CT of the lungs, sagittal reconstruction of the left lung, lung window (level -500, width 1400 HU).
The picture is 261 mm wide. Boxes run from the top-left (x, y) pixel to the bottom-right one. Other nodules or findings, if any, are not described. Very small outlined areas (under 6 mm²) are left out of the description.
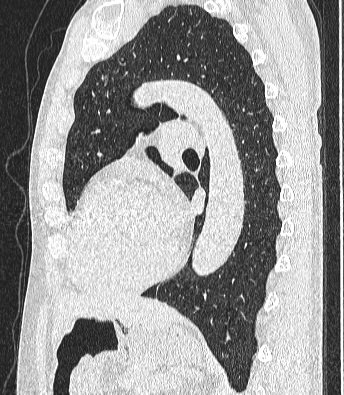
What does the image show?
A nodule is seen within the upper left lung, with aerated lung around it, anteriorly; it measures about 16 x 9 mm here. This plane passes near the tumor's edge.
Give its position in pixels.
Position: (90, 74) to (106, 87).